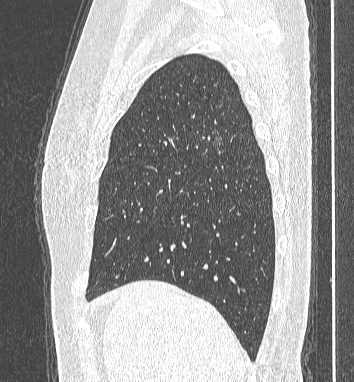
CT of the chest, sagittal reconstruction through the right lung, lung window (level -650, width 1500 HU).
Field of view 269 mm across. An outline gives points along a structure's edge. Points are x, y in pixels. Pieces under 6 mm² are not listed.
Findings: This plane shows a nodule within the mid right lung, with aerated lung around it, about 10 x 9 mm. This plane passes near the tumor's edge. Outline: (217, 136) (221, 136) (224, 142) (224, 145) (221, 148) (219, 145) (213, 146) (213, 141) (216, 139).